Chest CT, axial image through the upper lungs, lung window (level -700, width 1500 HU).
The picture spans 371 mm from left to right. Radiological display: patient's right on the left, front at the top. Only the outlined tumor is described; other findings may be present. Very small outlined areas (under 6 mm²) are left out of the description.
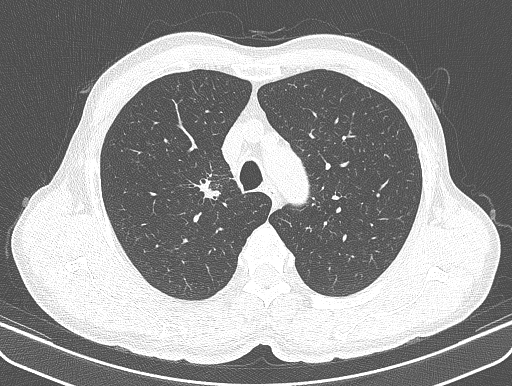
{"findings": "There is a nodule in the upper right lung, surrounded by aerated lung, measuring about 1.6 x 1.2 cm on this slice. The tumor is larger on the slices above."}